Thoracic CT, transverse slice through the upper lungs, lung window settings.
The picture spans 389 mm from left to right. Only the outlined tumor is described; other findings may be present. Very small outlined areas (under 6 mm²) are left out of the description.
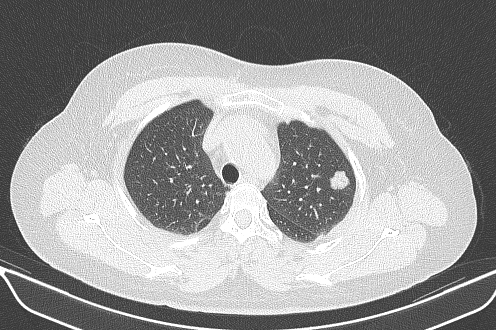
- Findings: There is a solid nodule within the upper left lung, with aerated lung around it, measuring about 18 x 16 mm on this slice.
- Impression: Suspicious for primary lung cancer.